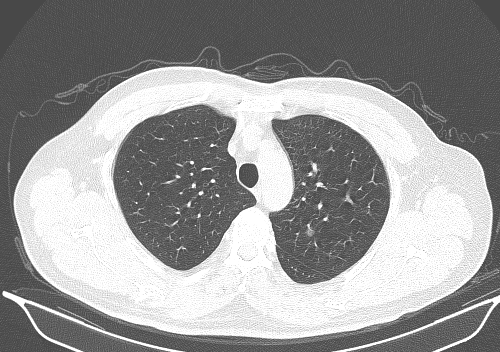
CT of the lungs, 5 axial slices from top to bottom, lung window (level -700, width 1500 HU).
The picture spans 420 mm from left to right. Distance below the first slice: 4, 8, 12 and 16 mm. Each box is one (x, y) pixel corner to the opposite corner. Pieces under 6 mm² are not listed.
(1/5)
This slice shows a nodule within the upper left lung, with aerated lung around it, toward the back, about 10 x 9 mm. This slice lies near the upper end of the tumor. It lies within (304, 229) to (315, 238).
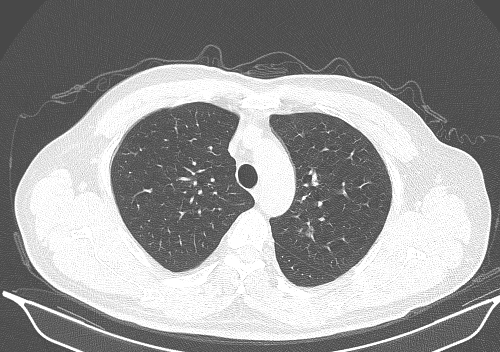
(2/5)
The nodule measures about 16 by 11 mm here.
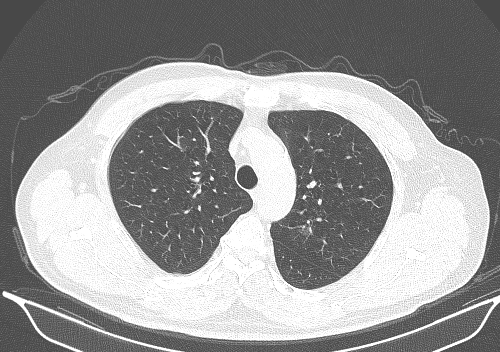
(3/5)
The nodule measures about 1.7 x 1.3 cm here.
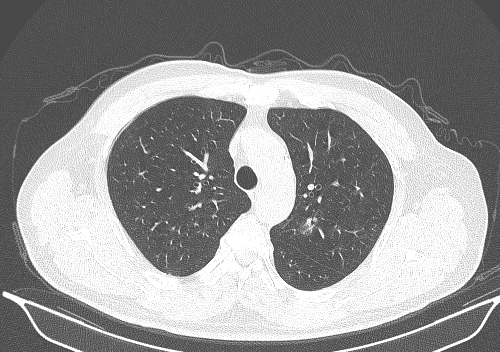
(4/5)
At this level it is about 2.0 x 1.8 cm.
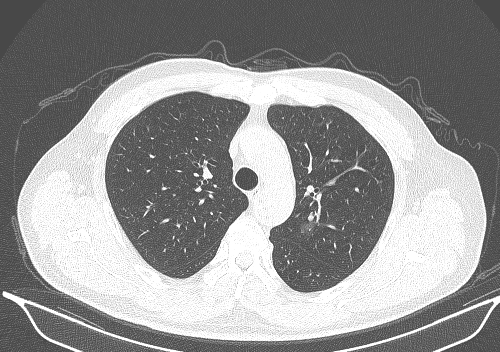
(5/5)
It measures about 18 x 15 mm on this slice.
IMPRESSION: Nodule measuring 2.0 x 1.8 cm on its widest slice and 26 mm from top to bottom, volume about 2.9 mL. Suspicious for primary lung cancer.